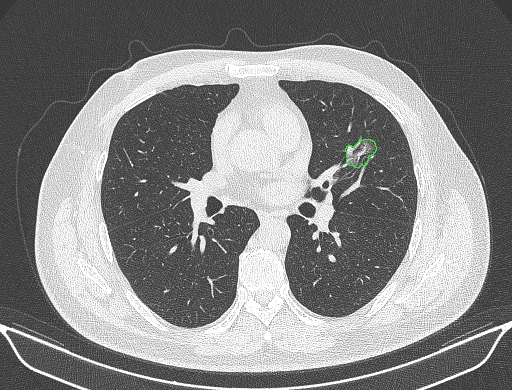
CT of the lungs, transverse slice through the mid lungs, lung window settings.
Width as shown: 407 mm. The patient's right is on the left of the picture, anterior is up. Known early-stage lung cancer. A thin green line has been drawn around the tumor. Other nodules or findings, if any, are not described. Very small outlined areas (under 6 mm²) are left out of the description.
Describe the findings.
This slice shows a nodule in the mid left lung, surrounded by aerated lung, anteriorly, about 27 x 20 mm. In keeping with the known early-stage lung cancer.